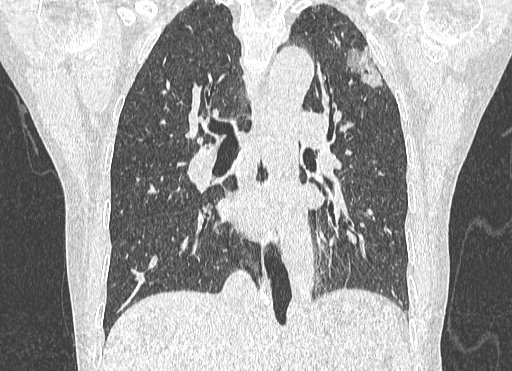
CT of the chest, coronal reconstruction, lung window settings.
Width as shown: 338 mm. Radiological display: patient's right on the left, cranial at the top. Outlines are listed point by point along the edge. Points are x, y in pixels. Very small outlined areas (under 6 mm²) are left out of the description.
Solid mass in the upper left lung, about 32 x 22 mm in this plane. Its edge follows 356,45 368,45 370,51 377,56 376,61 379,64 379,69 382,71 382,78 380,79 380,84 376,87 363,85 362,77 352,75 347,69 345,64 345,52 348,48 354,48. Primary lung cancer should be considered.